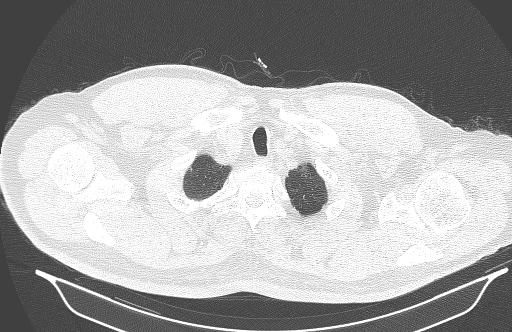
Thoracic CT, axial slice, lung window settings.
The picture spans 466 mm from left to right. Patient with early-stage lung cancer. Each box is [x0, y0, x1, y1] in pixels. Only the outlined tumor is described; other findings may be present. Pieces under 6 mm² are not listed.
This slice shows a nodule in the upper left lung, surrounded by aerated lung, about 1.2 x 1.1 cm. The tumor is larger on the slices below. Position: [300, 167, 311, 178].